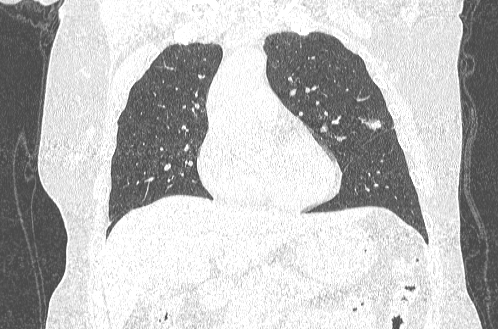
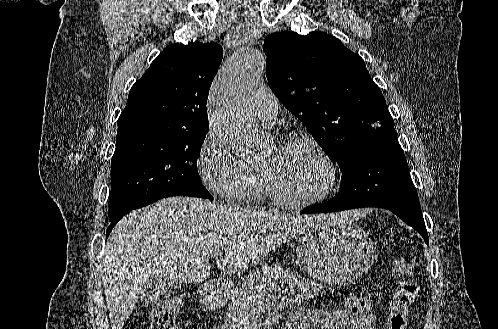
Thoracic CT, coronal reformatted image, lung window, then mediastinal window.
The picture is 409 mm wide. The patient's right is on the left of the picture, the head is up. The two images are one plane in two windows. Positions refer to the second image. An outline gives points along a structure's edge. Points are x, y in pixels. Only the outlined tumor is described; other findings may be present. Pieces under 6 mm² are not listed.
- Findings: This plane shows a solid nodule in the mid left lung, surrounded by aerated lung, about 16 by 13 mm.
- Position: 368,117 372,118 373,121 374,119 379,118 381,125 377,131 374,131 373,129 370,129 367,127 365,118.
- Impression: Concerning for primary lung cancer.